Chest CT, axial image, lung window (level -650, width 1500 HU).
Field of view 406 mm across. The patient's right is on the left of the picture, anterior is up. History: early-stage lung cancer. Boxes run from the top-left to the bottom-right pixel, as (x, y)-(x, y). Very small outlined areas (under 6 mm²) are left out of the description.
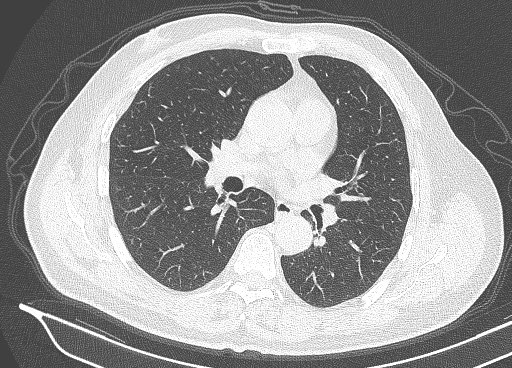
Findings: A nodule is seen in the left lung, surrounded by aerated lung, toward the back; it measures about 9 x 7 mm here. It lies within (314, 270)-(323, 278).
IMPRESSION: This is the known early-stage lung cancer.